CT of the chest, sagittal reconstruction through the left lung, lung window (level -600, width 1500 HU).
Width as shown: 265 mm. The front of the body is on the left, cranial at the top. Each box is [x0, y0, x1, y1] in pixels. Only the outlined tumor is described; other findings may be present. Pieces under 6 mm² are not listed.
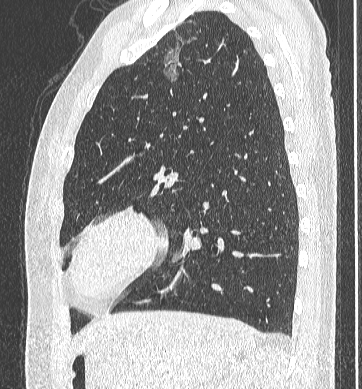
The outlined tumor is cut in three separate parts on this plane. The tumor lies in the upper left lung, surrounded by aerated lung. Part 1 measures about 26 by 14 mm. Part 2 measures about 8 by 4 mm. Part 3 measures about 5 by 3 mm. Part 1. Position: [165, 46, 182, 80]. Part 2. Location on the image: [188, 33, 190, 43]. Part 3. Location on the image: [193, 34, 196, 40]. Suspicious for primary lung cancer.